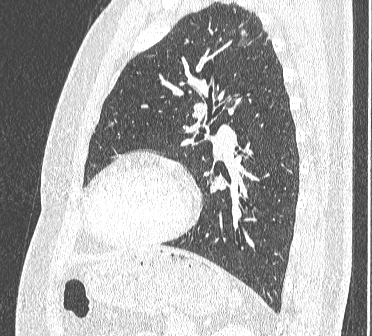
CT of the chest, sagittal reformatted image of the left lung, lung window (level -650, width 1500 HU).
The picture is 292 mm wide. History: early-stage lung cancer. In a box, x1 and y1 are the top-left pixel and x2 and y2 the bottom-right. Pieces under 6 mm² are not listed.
Description: Lesion in the upper left lung, surrounded by aerated lung, about 21 x 15 mm in this plane. This plane passes near the tumor's edge. Position: x1=231 y1=20 x2=248 y2=46.